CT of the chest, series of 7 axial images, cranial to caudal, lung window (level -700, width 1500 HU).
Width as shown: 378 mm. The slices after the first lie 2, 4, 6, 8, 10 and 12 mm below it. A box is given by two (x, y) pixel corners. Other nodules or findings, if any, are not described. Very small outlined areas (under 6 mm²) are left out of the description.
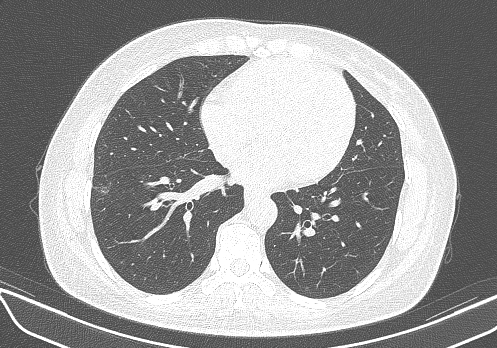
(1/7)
A nodule is seen in the lower right lung, surrounded by aerated lung; it measures about 10 x 6 mm here. Location on the image: (99, 184)-(109, 193).
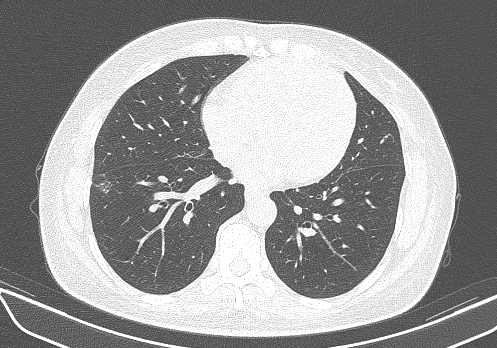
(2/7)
It measures about 1.3 x 1.1 cm on this slice. It lies within (99, 178)-(111, 193).
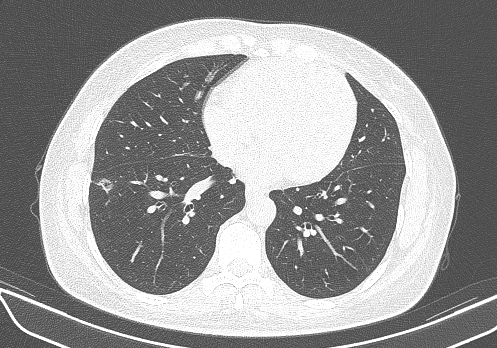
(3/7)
The nodule measures about 14 x 12 mm here. Its bounding box is (98, 177)-(113, 193).
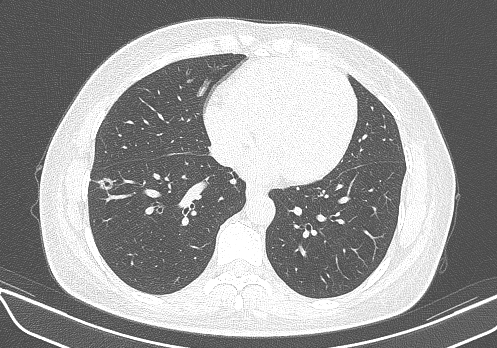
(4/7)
It measures about 14 by 12 mm on this slice. Position: (97, 177)-(114, 192).
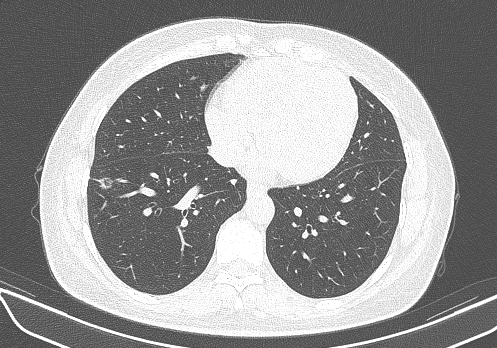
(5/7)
It measures about 1.2 x 1.1 cm on this slice. Its bounding box is (98, 177)-(113, 190).
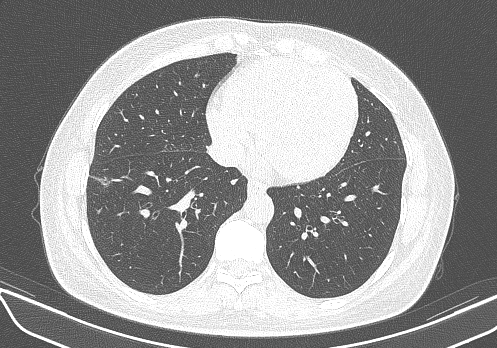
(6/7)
The nodule measures about 11 by 9 mm here. Its bounding box is (99, 176)-(111, 187).
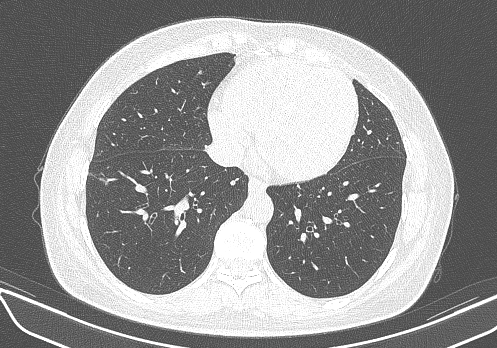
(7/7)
It measures about 10 by 7 mm on this slice. Its bounding box is (99, 176)-(109, 186).
Summary: Nodule measuring 14 x 12 mm on its widest slice and 16 mm from top to bottom, volume about 1.1 mL. Concerning for primary lung cancer.